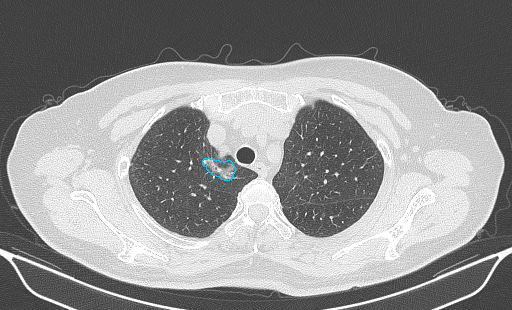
CT of the lungs, axial slice, lung window (level -600, width 1600 HU).
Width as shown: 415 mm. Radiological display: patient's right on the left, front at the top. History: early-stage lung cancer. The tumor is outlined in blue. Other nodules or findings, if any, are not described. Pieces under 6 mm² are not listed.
On this image: This slice shows a nodule in the upper right lung, about 27 x 16 mm.
Summary: This is the known early-stage lung cancer.